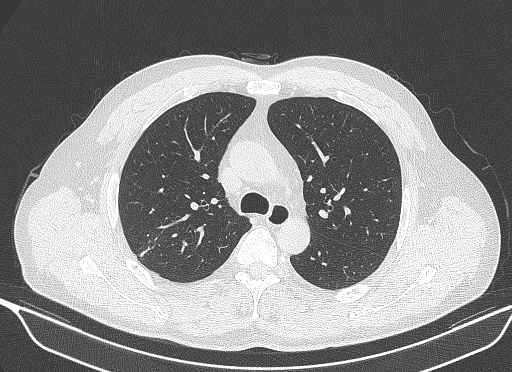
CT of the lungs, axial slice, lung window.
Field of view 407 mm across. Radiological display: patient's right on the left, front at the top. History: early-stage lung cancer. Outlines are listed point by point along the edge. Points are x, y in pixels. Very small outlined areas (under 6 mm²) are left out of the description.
Findings: There is a nodule within the right lung, with aerated lung around it, toward the back, measuring about 18 x 10 mm on this slice. Its outline runs through 148,234 151,234 153,236 156,234 158,237 153,245 151,244 147,249 142,251 140,249 141,247 140,245 142,243 141,241.
Impression: This is the known early-stage lung cancer.